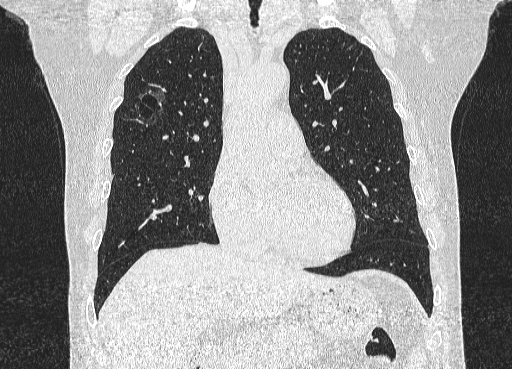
Thoracic CT, coronal reformatted image, lung window.
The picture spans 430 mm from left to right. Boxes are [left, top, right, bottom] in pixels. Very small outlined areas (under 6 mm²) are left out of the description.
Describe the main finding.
This plane shows a mass in the right lung, surrounded by aerated lung, about 3.2 x 2.6 cm. Primary lung cancer should be considered.
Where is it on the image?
Position: [135, 89, 166, 122].